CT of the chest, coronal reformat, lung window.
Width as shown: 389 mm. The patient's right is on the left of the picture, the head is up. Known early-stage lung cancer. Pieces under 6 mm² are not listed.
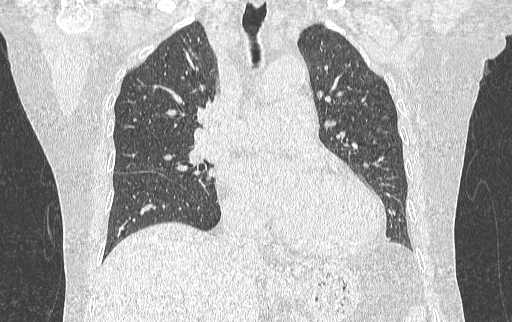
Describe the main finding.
This plane shows a nodule within the upper right lung, with aerated lung around it, about 1.7 x 1.1 cm. This is the known early-stage lung cancer.